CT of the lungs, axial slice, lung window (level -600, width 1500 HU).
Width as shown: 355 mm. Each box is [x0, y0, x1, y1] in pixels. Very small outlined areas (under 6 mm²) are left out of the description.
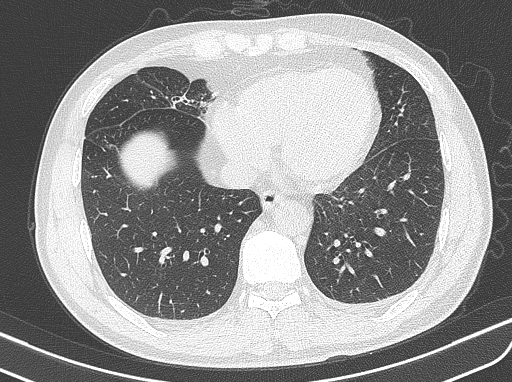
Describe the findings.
Nodule in the lower right lung, surrounded by aerated lung, about 8 x 7 mm in this plane. This slice lies near the lower end of the tumor.
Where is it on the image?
Position: [106, 143, 115, 152].